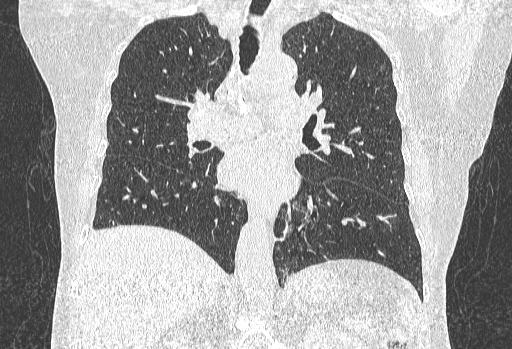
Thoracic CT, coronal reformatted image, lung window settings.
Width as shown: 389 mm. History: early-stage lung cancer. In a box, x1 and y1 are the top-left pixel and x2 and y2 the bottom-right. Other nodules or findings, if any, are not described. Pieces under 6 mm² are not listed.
- Findings: This plane shows a nodule in the lower left lung, surrounded by aerated lung, about 16 by 13 mm.
- Position: Its bounding box is x1=380 y1=215 x2=397 y2=231.
- Impression: In keeping with the known early-stage lung cancer.